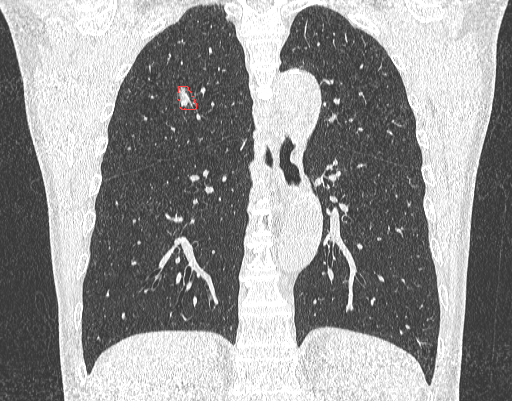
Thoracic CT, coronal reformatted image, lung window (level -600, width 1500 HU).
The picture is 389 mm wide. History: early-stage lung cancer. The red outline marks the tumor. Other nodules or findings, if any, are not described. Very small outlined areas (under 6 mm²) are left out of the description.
Findings: This plane shows a nodule within the upper right lung, with aerated lung around it, about 2.0 x 1.3 cm.
Summary: This is the known early-stage lung cancer.